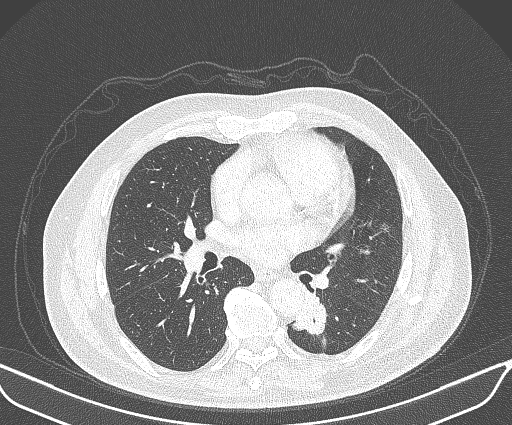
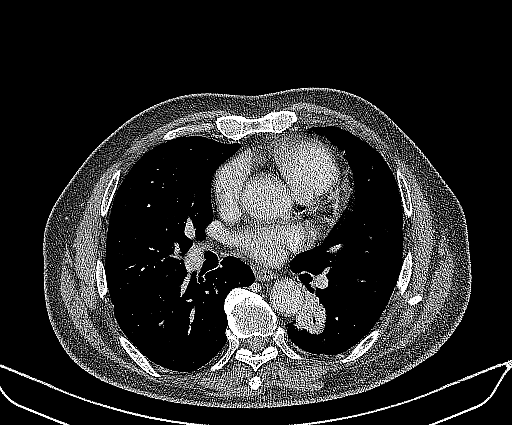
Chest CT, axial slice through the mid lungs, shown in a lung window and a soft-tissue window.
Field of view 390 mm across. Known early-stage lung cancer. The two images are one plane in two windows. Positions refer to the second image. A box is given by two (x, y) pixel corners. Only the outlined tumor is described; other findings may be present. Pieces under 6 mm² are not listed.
{"findings": "There is a solid mass in the mid left lung, posteriorly, measuring about 33 by 28 mm on this slice.", "appearance": "It has a median CT number of about 85 HU.", "position": "(293, 294)-(327, 335).", "impression": "This is the known early-stage lung cancer."}